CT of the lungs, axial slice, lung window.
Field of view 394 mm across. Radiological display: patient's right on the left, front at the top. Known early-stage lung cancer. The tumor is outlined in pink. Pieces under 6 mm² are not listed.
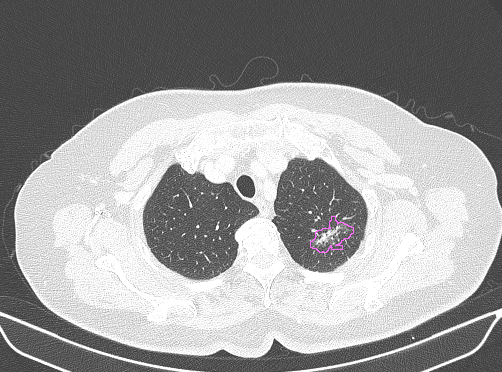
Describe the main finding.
Mass within the upper left lung, with aerated lung around it, about 3.6 x 2.6 cm in this plane. In keeping with the known early-stage lung cancer.